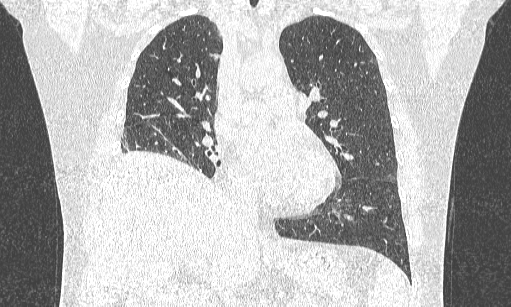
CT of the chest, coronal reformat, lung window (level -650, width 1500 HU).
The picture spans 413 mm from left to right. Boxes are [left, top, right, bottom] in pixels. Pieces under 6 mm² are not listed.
On this image: There is a nodule within the upper right lung, measuring about 1.1 x 1.0 cm on this plane. It lies within [209, 49, 221, 61].
Impression: Primary lung cancer should be considered.